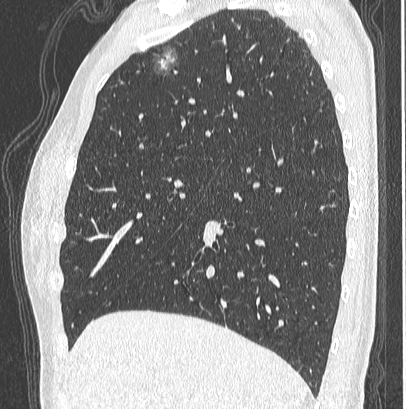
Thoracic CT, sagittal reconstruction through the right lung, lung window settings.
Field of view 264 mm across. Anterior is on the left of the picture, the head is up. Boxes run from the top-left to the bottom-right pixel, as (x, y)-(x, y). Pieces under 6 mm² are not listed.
- Findings: A nodule is seen in the upper right lung, surrounded by aerated lung, anteriorly; it measures about 23 by 20 mm here.
- Position: (153, 45)-(184, 77).
- Impression: Suspicious for primary lung cancer.